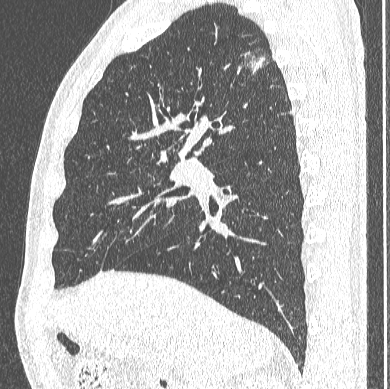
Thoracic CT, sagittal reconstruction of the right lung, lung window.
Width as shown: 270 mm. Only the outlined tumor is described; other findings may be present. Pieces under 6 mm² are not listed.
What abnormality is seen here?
Lesion in the upper right lung, surrounded by aerated lung, posteriorly, about 23 x 22 mm in this plane. Primary lung cancer should be considered.